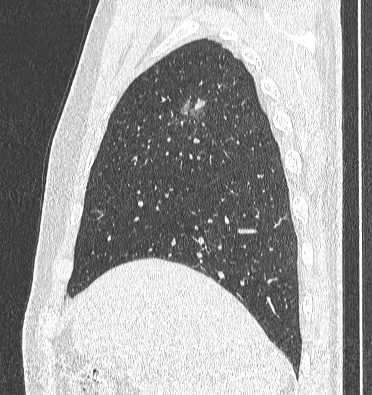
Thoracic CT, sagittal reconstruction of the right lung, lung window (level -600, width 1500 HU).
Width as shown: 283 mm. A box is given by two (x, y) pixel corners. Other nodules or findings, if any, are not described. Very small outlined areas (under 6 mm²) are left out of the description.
This plane shows a lesion in the right lung, surrounded by aerated lung, about 21 by 20 mm. It lies within (180, 99)-(205, 119). Suspicious for primary lung cancer.